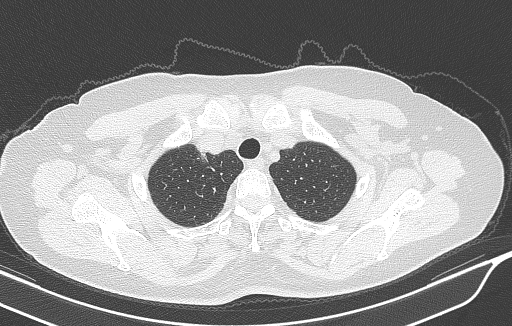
CT of the chest, axial slice, lung window.
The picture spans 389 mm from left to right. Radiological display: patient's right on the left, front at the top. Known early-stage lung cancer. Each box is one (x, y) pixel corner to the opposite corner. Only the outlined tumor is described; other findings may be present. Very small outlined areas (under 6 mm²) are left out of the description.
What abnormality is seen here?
A nodule is seen in the upper right lung; it measures about 12 x 9 mm here. In keeping with the known early-stage lung cancer.
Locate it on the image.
Location on the image: (198, 150) to (207, 164).